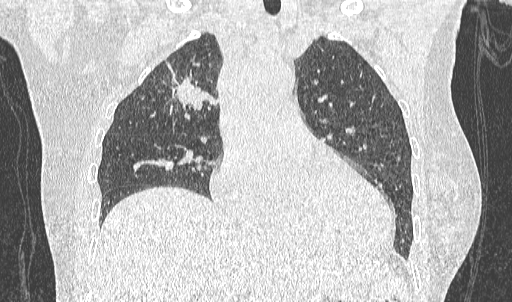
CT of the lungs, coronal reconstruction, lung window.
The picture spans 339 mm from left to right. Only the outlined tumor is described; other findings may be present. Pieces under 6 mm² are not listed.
On this image: Solid lesion within the right lung, with aerated lung around it, about 29 x 22 mm in this plane.
Conclusion: Primary lung cancer should be considered.